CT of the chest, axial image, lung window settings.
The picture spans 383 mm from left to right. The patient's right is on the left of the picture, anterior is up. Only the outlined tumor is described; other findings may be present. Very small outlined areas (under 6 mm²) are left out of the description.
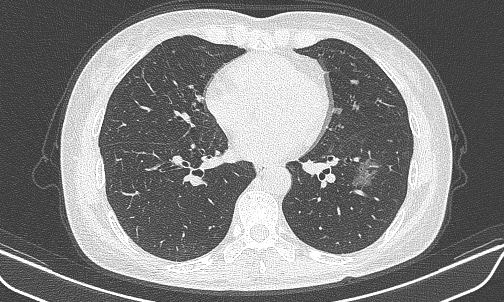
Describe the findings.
A nodule is seen within the left lung, with aerated lung around it; it measures about 2.6 x 1.8 cm here. Concerning for primary lung cancer.